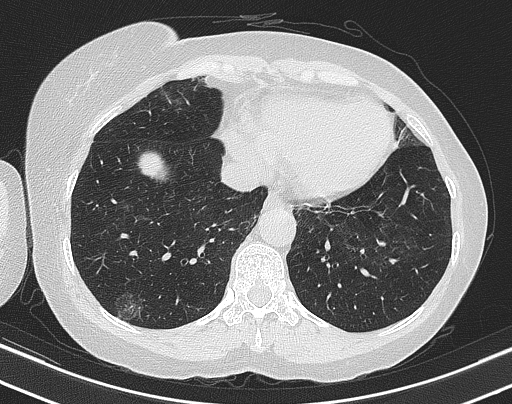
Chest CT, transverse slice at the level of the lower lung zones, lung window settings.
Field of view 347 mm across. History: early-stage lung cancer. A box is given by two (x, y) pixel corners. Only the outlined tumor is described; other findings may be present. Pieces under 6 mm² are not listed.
Findings: Ground-glass nodule in the lower right lung, toward the back, about 2.1 x 1.9 cm in this plane. Its bounding box is (115, 292)-(141, 320).
Conclusion: This is the known early-stage lung cancer.